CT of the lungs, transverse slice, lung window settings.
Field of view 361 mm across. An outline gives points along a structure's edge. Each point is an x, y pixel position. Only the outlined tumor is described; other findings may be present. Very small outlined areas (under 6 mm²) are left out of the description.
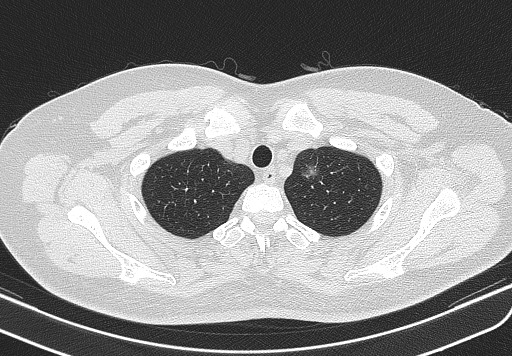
On this image: A nodule is seen in the upper left lung; it measures about 13 x 12 mm here. Its edge follows 310,164 312,164 319,170 319,176 313,177 312,179 309,180 303,176 302,173 304,169.
Conclusion: Concerning for primary lung cancer.